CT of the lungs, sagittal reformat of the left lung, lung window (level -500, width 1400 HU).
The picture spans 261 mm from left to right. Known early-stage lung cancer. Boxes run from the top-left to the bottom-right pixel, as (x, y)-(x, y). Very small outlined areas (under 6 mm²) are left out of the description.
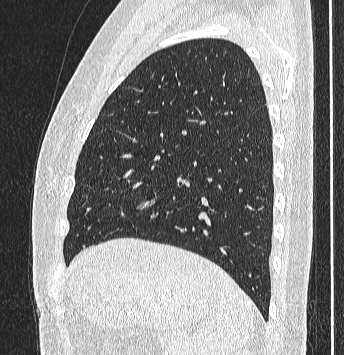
{"findings": "Nodule in the left lung, surrounded by aerated lung, about 11 by 7 mm in this plane.", "position": "(177, 178)-(189, 187).", "impression": "In keeping with the known early-stage lung cancer."}